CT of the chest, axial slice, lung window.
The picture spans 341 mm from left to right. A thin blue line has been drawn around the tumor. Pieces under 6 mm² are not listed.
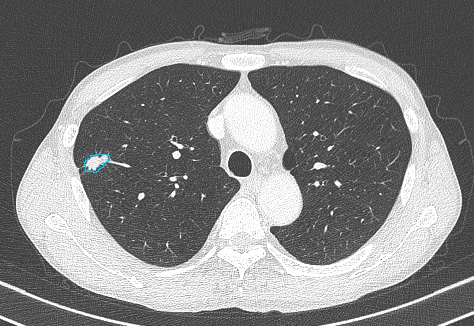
Description: A nodule is seen within the upper right lung, with aerated lung around it; it measures about 20 by 12 mm here.
IMPRESSION: Primary lung cancer should be considered.